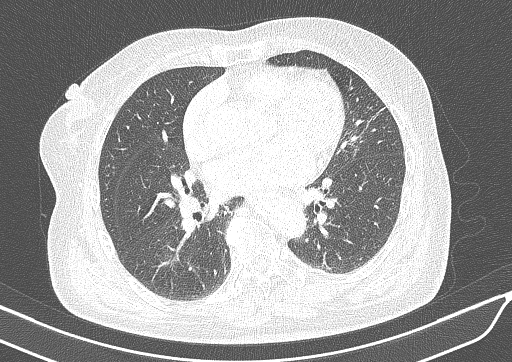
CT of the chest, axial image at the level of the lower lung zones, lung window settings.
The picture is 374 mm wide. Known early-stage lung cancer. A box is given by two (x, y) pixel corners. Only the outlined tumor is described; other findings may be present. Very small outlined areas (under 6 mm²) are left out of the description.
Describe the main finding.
A nodule is seen within the lower right lung, with aerated lung around it, toward the back; it measures about 9 x 6 mm here. The tumor is larger on the slices below.
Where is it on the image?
Position: (165, 258)-(176, 265).